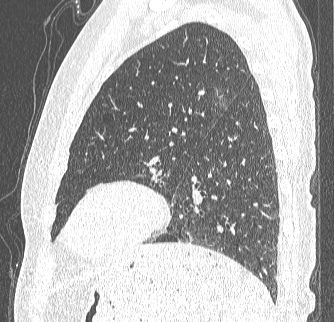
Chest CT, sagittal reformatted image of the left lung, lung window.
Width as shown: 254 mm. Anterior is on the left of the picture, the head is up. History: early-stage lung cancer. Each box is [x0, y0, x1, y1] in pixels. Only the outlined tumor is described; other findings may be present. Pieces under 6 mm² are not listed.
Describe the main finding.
There is a nodule within the left lung, with aerated lung around it, posteriorly, measuring about 1.7 x 1.3 cm on this plane. In keeping with the known early-stage lung cancer.
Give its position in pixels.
Location on the image: [211, 88, 228, 107].